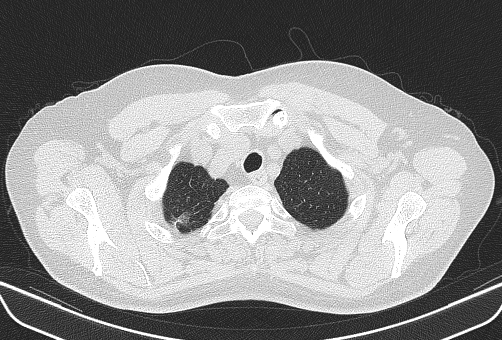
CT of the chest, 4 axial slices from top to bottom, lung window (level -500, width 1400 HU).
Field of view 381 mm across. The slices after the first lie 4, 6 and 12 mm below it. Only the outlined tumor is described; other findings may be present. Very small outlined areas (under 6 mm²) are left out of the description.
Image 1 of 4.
A nodule is seen in the upper right lung; it measures about 18 by 16 mm here.
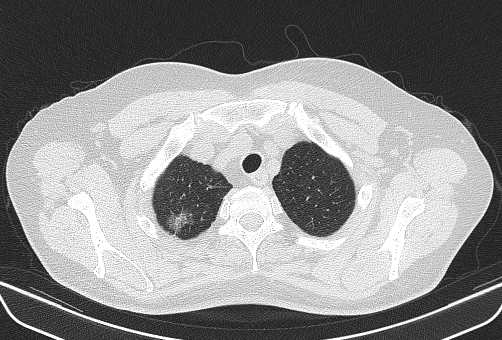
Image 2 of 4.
There is a nodule in the upper right lung, surrounded by aerated lung, measuring about 21 by 17 mm on this slice.
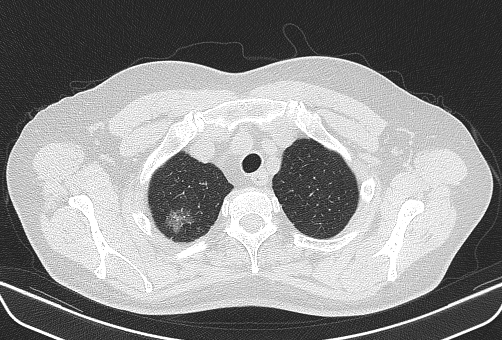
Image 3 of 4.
The nodule measures about 2.2 x 2.0 cm here.
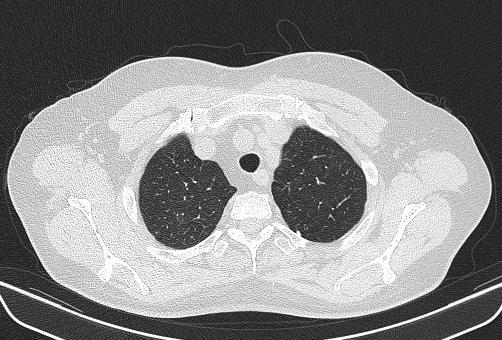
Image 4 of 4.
The nodule measures about 16 x 12 mm here.
Conclusion: The nodule measures 22 by 20 mm at its widest and spans 17 mm craniocaudally. Primary lung cancer should be considered.